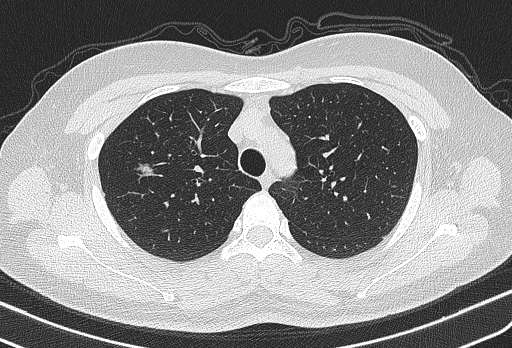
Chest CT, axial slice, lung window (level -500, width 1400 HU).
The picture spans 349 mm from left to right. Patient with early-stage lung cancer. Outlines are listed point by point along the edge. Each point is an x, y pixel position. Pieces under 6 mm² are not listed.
Findings: There is a nodule within the upper right lung, with aerated lung around it, measuring about 13 by 9 mm on this slice. Its outline runs through (145, 162) (148, 163) (152, 169) (151, 173) (149, 174) (150, 175) (146, 173) (139, 173) (136, 169) (134, 169) (134, 166).
Impression: This is the known early-stage lung cancer.